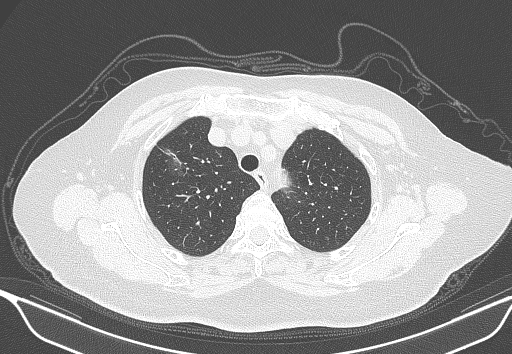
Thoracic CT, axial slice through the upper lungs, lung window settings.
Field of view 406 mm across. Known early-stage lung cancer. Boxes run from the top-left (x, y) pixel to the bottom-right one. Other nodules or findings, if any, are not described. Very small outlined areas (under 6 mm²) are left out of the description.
- Findings: Nodule in the upper right lung, surrounded by aerated lung, about 1.7 x 1.0 cm in this plane.
- Position: It lies within (167, 154) to (184, 170).
- Impression: In keeping with the known early-stage lung cancer.